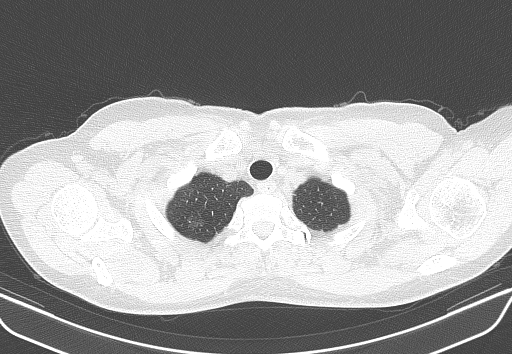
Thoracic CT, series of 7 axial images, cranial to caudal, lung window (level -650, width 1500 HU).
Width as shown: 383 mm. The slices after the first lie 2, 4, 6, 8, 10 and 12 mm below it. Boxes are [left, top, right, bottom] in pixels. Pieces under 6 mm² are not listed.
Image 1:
This slice shows a nodule within the upper right lung, with aerated lung around it, about 1.1 x 1.0 cm. The tumor is larger on the slices below. Position: [192, 219, 204, 229].
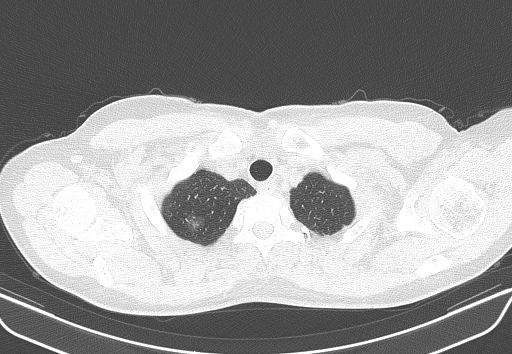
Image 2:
The nodule measures about 16 by 13 mm here. Its bounding box is [187, 215, 204, 233].
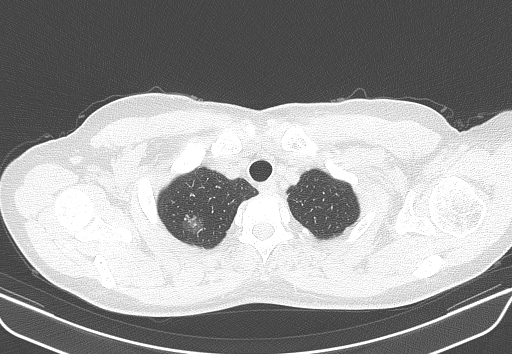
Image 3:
The nodule measures about 20 x 15 mm here. Position: [182, 214, 205, 234].
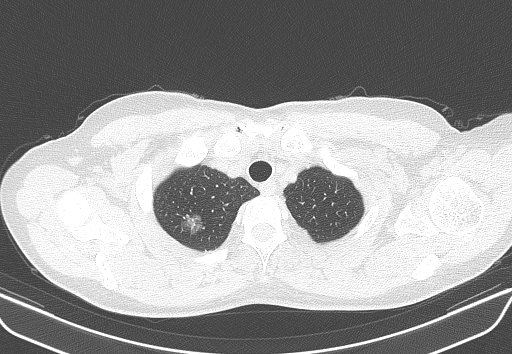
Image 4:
The nodule measures about 20 x 16 mm here. Location on the image: [181, 214, 204, 235].
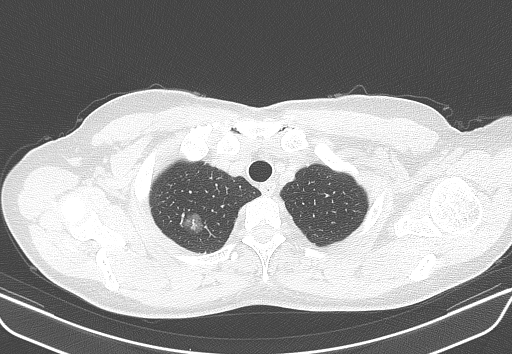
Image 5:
The nodule measures about 18 x 16 mm here. It lies within [182, 213, 204, 234].
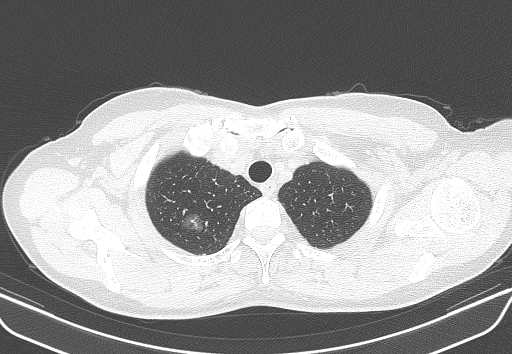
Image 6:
At this level it is about 17 x 13 mm. It lies within [184, 214, 204, 231].
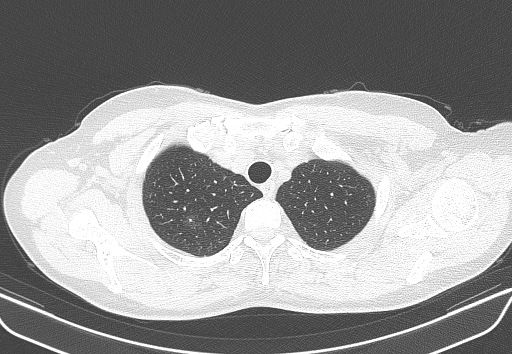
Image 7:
It measures about 13 by 9 mm on this slice. It lies within [190, 215, 203, 229].
IMPRESSION: Nodule measuring 20 x 16 mm on its widest slice and 15 mm from top to bottom, volume about 2.1 mL. Concerning for primary lung cancer.